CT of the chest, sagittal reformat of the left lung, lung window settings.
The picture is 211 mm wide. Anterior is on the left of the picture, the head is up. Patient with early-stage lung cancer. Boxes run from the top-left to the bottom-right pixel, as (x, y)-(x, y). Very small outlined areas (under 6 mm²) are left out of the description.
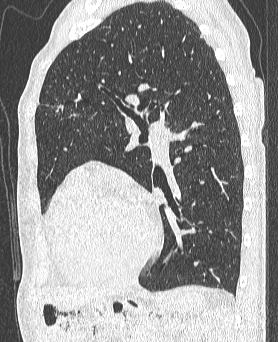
There is a nodule in the left lung, surrounded by aerated lung, toward the front, measuring about 6 by 3 mm on this plane. This plane passes near the tumor's edge. Location on the image: (58, 103)-(61, 110).